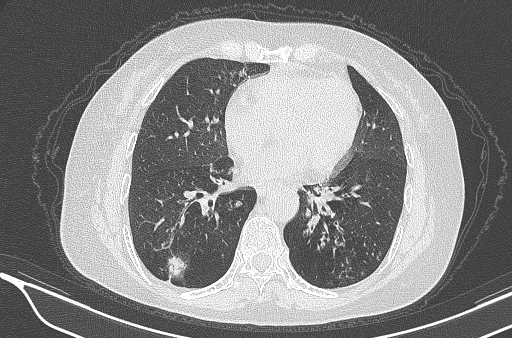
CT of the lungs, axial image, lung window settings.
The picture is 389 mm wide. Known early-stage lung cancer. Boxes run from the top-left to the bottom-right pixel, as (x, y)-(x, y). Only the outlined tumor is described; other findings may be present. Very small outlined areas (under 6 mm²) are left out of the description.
There is a nodule within the right lung, with aerated lung around it, posteriorly, measuring about 16 by 15 mm on this slice. Location on the image: (166, 256)-(185, 274). This is the known early-stage lung cancer.